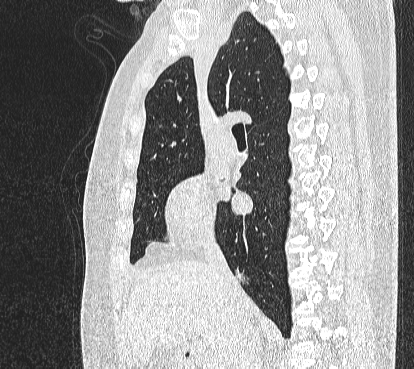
CT of the chest, sagittal reformatted image through the right lung, lung window settings.
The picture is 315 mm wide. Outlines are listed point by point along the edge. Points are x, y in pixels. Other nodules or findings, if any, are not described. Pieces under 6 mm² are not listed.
There is a nodule in the lower right lung, measuring about 1.9 x 1.1 cm on this plane. Its edge follows 236,266 244,266 244,271 249,276 250,282 249,286 247,285 244,286 240,280 236,278 234,274 234,269 236,268. Suspicious for primary lung cancer.